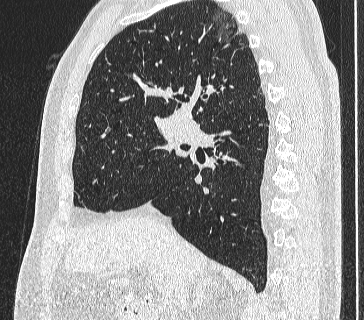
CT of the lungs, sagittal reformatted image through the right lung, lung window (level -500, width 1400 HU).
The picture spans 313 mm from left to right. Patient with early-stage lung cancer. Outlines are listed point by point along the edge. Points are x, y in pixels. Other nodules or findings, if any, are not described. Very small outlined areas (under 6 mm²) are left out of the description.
- Findings: A nodule is seen within the upper right lung, with aerated lung around it, posteriorly; it measures about 2.6 x 1.7 cm here.
- Position: 216,14 221,14 221,21 222,22 225,21 226,17 228,17 229,19 229,25 227,28 232,30 233,34 227,36 227,41 218,41 218,31 217,30 218,26 217,21 215,19.
- Impression: In keeping with the known early-stage lung cancer.